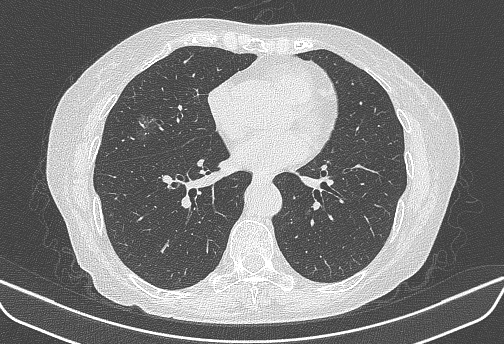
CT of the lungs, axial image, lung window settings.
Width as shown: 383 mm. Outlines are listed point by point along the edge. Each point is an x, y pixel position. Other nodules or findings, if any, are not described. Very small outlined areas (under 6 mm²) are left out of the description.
A nodule is seen in the right lung, surrounded by aerated lung; it measures about 20 x 14 mm here. Its outline runs through (150, 115) (154, 117) (159, 117) (161, 121) (153, 129) (151, 133) (147, 129) (143, 131) (141, 130) (139, 131) (137, 127) (141, 124) (140, 123) (141, 119) (143, 117) (147, 118). Concerning for primary lung cancer.